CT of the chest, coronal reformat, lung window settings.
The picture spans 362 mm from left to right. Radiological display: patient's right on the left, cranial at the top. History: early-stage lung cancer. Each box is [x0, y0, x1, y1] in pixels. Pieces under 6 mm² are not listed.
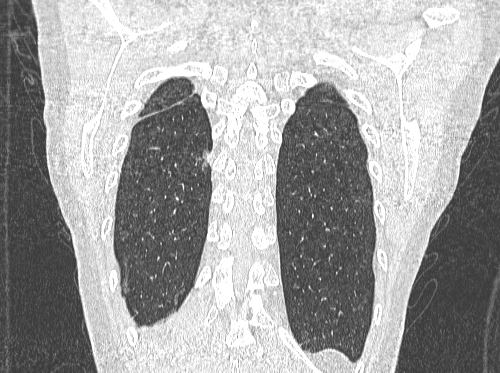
Findings: A nodule is seen in the mid right lung; it measures about 1.5 x 1.0 cm here. Its bounding box is [199, 150, 210, 169].
Conclusion: In keeping with the known early-stage lung cancer.